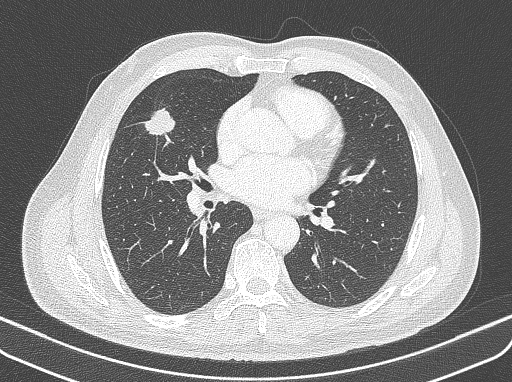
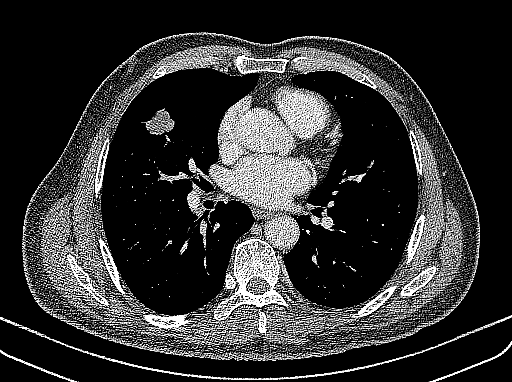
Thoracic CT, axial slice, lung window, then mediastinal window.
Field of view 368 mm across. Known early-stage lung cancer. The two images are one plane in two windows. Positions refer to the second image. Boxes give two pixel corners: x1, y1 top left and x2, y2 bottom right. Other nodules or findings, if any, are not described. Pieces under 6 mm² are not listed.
Findings: This slice shows a solid nodule in the mid right lung, surrounded by aerated lung, toward the front, about 2.2 x 2.0 cm. It has a median CT number of about 35 HU. Its bounding box is x1=146 y1=108 x2=174 y2=135.
Summary: In keeping with the known early-stage lung cancer.